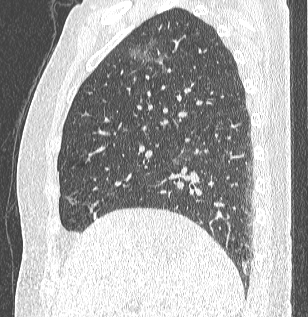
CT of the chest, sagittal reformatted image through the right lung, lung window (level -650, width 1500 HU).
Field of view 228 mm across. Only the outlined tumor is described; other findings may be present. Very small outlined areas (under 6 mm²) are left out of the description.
FINDINGS: There is a mass within the upper right lung, with aerated lung around it, measuring about 30 by 20 mm on this plane.
Impression: Primary lung cancer should be considered.